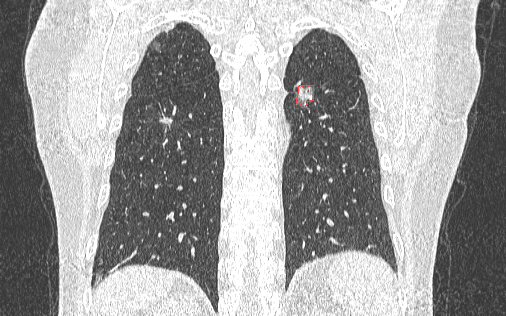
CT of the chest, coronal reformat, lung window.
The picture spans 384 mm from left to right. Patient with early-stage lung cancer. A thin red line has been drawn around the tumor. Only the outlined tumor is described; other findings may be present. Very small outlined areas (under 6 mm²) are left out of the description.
{"findings": "Solid nodule within the left lung, with aerated lung around it, about 18 x 14 mm in this plane.", "impression": "This is the known early-stage lung cancer."}